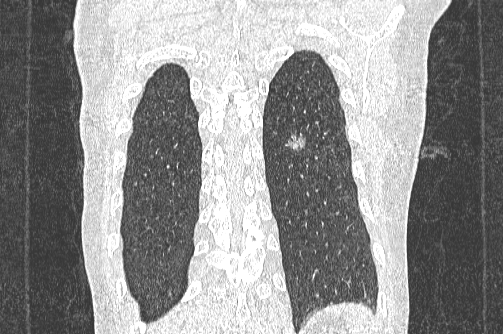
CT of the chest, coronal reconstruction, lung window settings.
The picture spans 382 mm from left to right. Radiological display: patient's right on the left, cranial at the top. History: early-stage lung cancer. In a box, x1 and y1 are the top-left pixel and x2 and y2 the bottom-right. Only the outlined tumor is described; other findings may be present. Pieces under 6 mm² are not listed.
Description: A nodule is seen within the mid left lung, with aerated lung around it; it measures about 1.6 x 1.4 cm here. Position: x1=286 y1=134 x2=305 y2=150.
Conclusion: In keeping with the known early-stage lung cancer.